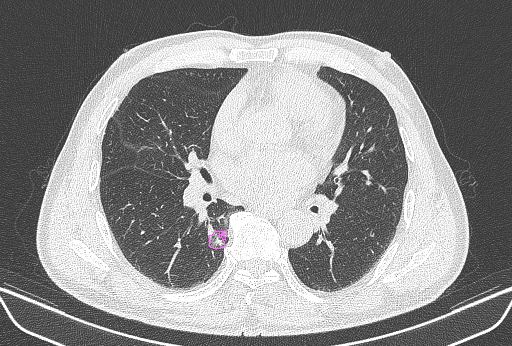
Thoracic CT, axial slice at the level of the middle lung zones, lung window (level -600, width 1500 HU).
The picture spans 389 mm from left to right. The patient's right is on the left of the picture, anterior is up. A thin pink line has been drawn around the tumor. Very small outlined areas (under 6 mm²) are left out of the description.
- Findings: This slice shows a nodule in the mid right lung, toward the back, about 1.3 x 1.3 cm.
- Impression: Suspicious for primary lung cancer.